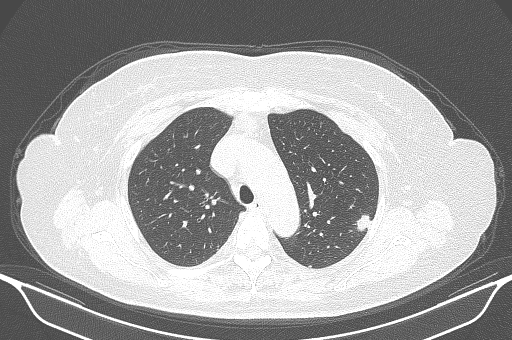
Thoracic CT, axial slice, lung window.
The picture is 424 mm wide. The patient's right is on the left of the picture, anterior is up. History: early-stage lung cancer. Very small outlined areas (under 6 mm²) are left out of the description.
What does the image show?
Solid nodule within the upper left lung, toward the back, about 16 x 13 mm in this plane. In keeping with the known early-stage lung cancer.